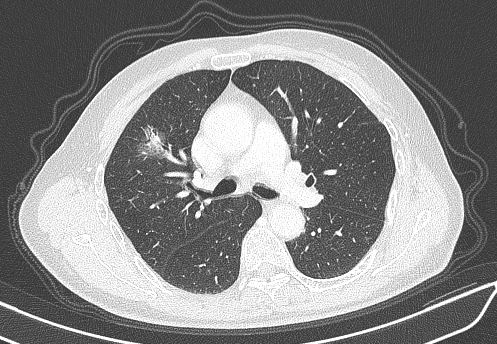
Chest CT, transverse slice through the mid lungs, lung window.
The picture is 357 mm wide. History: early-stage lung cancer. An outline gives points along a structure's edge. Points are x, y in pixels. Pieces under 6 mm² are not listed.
- Findings: A lesion is seen in the mid right lung, surrounded by aerated lung; it measures about 29 by 28 mm here.
- Position: Its edge follows 147,126 151,126 154,129 156,128 163,133 168,144 168,151 166,154 169,155 169,158 164,156 151,160 145,158 137,160 136,157 133,157 135,147 139,144 139,140 142,137 142,130.
- Impression: This is the known early-stage lung cancer.